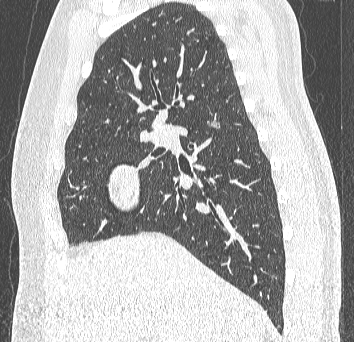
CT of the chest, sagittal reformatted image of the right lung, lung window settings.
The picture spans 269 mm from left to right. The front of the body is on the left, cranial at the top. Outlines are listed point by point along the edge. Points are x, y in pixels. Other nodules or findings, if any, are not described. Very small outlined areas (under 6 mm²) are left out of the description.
{"findings": "A nodule is seen in the mid right lung, surrounded by aerated lung, toward the back; it measures about 16 x 11 mm here.", "position": "Its edge follows 220,115 223,115 224,119 222,123 218,124 219,126 218,131 215,131 214,129 212,131 208,127 207,122 217,120.", "impression": "Suspicious for primary lung cancer."}